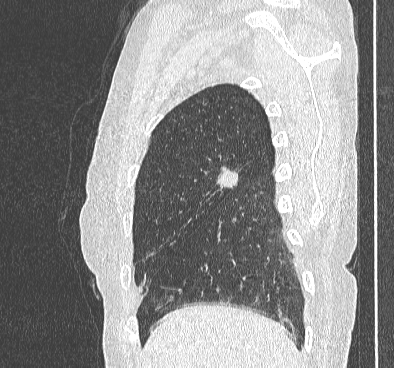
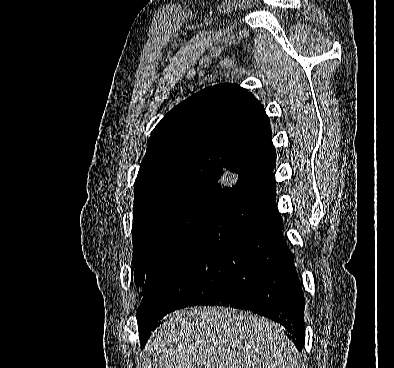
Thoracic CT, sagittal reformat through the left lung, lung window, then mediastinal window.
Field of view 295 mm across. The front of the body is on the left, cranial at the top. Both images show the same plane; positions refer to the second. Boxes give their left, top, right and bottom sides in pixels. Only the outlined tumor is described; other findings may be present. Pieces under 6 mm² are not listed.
On this image: This plane shows a solid nodule within the mid left lung, with aerated lung around it, about 1.9 x 1.7 cm. It lies within left=217, top=167, right=237, bottom=190.
Summary: Concerning for primary lung cancer.